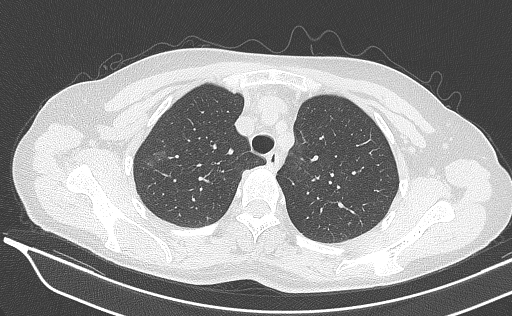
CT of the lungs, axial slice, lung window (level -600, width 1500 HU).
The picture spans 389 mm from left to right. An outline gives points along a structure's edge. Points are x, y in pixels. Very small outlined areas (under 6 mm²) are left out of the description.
On this image: This slice shows a nodule within the upper right lung, with aerated lung around it, about 18 by 9 mm. The tumor is larger on the slices above. Its outline runs through (159, 152) (166, 154) (165, 158) (160, 159) (162, 161) (164, 160) (165, 161) (164, 162) (162, 161) (159, 164) (155, 162) (153, 165) (146, 164) (144, 162) (146, 158) (150, 159) (152, 156) (154, 156) (156, 153).